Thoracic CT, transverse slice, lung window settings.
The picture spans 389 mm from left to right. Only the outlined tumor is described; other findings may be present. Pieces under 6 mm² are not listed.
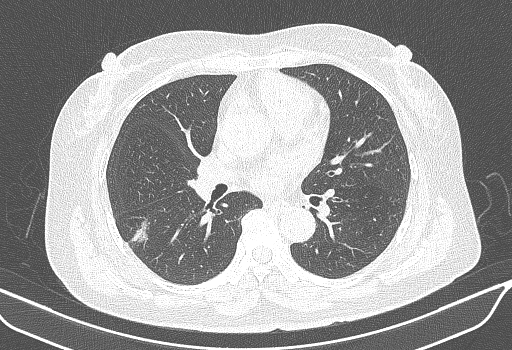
- Findings: Nodule in the mid right lung, surrounded by aerated lung, toward the back, about 18 x 15 mm in this plane.
- Impression: Concerning for primary lung cancer.